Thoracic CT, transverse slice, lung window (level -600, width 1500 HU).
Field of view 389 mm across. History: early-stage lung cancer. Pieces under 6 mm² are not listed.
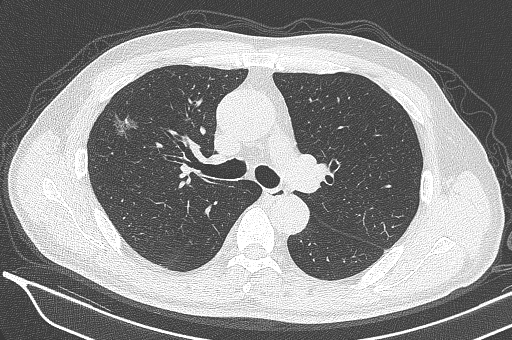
Description: A nodule is seen in the right lung, surrounded by aerated lung, toward the front; it measures about 21 x 16 mm here.
IMPRESSION: In keeping with the known early-stage lung cancer.